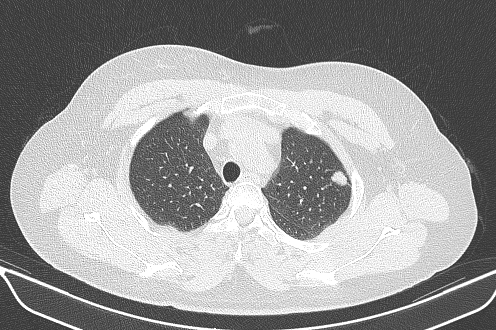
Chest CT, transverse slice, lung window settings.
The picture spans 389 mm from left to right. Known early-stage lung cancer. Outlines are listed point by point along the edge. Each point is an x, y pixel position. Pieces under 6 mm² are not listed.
Description: A solid nodule is seen in the upper left lung, surrounded by aerated lung; it measures about 14 x 13 mm here. Its edge follows 338,170 343,174 346,179 346,181 342,187 340,187 337,184 335,185 330,179 331,176.
Summary: This is the known early-stage lung cancer.